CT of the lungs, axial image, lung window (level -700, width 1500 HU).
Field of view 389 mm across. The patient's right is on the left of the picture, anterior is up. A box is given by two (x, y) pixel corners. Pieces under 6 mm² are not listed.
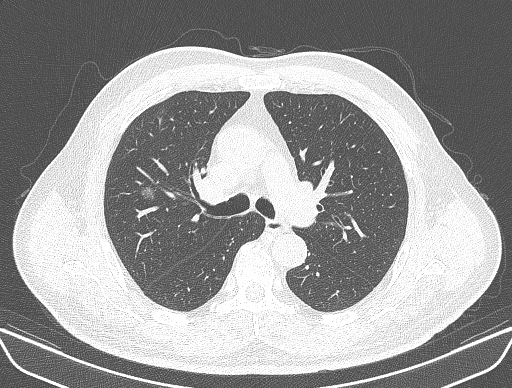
This slice shows a pure ground-glass nodule within the right lung, with aerated lung around it, about 1.4 x 1.1 cm. Position: (141, 186)-(156, 201). Primary lung cancer should be considered.